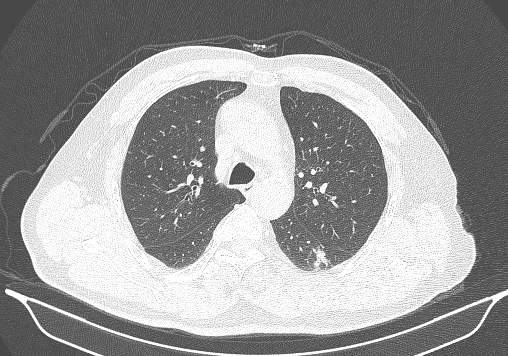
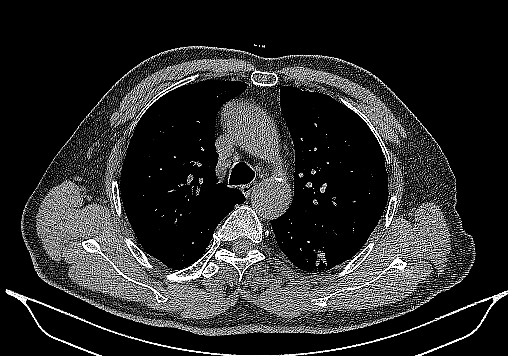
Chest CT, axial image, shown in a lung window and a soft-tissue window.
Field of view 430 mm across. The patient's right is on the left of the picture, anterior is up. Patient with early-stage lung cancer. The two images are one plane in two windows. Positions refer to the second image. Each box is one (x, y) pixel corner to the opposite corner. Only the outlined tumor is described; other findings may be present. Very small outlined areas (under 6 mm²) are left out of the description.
Solid nodule within the left lung, posteriorly, about 2.1 x 1.2 cm in this plane. It lies within (314, 245) to (328, 268). This is the known early-stage lung cancer.